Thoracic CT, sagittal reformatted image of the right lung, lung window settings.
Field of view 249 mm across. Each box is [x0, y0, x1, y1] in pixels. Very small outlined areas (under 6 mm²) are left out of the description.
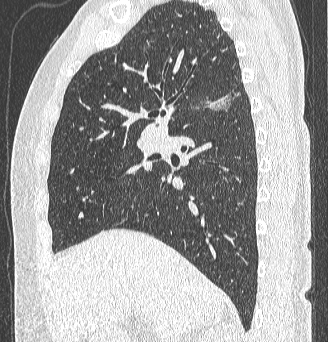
- Findings: A nodule is seen within the right lung, with aerated lung around it, posteriorly; it measures about 1.9 x 1.4 cm here.
- Position: It lies within [210, 96, 230, 112].
- Impression: Primary lung cancer should be considered.